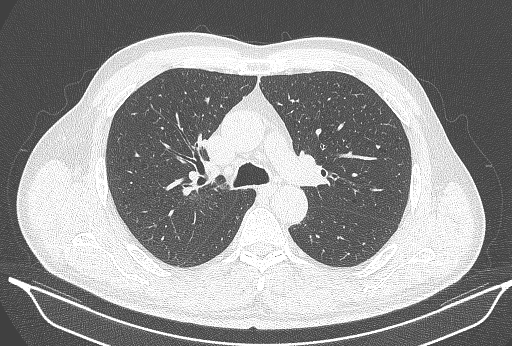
CT of the chest, axial slice, lung window.
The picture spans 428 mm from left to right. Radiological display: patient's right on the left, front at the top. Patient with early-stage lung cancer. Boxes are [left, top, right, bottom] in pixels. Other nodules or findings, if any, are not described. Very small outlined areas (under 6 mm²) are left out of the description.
- Findings: Two separate areas of tumor are outlined on this slice. The tumor lies in the right lung, surrounded by aerated lung. Part 1 measures about 9 by 8 mm. Part 2 measures about 5 x 4 mm. The tumor is larger on the slices below.
- Position: Part 1. Position: [189, 194, 199, 203]. Part 2. Its bounding box is [185, 191, 190, 194].